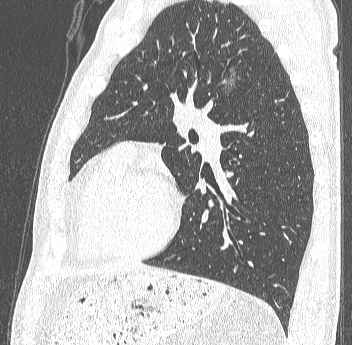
CT of the lungs, sagittal reconstruction through the left lung, lung window (level -700, width 1500 HU).
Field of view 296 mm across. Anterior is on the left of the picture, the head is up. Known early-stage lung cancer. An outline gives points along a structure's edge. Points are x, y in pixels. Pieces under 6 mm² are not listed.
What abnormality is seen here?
There is a nodule within the upper left lung, with aerated lung around it, measuring about 25 x 14 mm on this plane. This is the known early-stage lung cancer.
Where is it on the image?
Its outline runs through (232, 67) (236, 68) (235, 71) (236, 78) (234, 82) (234, 87) (229, 89) (228, 91) (220, 91) (218, 89) (218, 82) (223, 78) (227, 72) (227, 70).